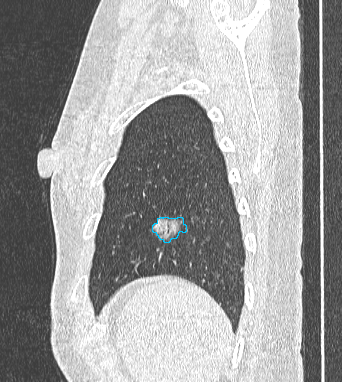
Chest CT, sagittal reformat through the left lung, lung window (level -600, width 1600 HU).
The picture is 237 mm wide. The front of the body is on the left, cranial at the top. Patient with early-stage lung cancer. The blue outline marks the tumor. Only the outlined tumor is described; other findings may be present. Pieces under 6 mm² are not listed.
FINDINGS: Nodule within the lower left lung, with aerated lung around it, about 2.3 x 1.8 cm in this plane.
Conclusion: In keeping with the known early-stage lung cancer.